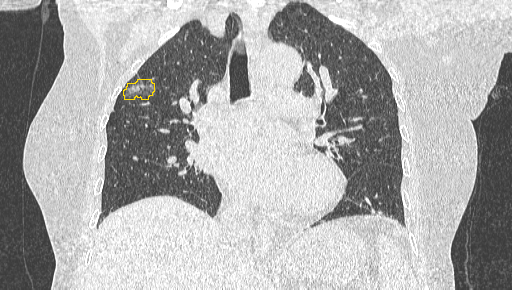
Thoracic CT, coronal reformat, lung window settings.
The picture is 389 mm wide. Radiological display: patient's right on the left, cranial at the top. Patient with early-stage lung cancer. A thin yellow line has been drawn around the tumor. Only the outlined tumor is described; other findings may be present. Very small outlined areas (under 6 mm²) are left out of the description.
There is a nodule within the right lung, measuring about 24 x 17 mm on this plane. This is the known early-stage lung cancer.